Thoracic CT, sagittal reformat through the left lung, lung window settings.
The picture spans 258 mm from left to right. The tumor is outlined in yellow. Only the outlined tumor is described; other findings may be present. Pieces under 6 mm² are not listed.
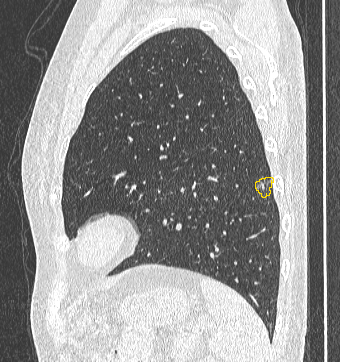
FINDINGS: This plane shows a pure ground-glass nodule in the mid left lung, posteriorly, about 16 x 13 mm.
Conclusion: Primary lung cancer should be considered.